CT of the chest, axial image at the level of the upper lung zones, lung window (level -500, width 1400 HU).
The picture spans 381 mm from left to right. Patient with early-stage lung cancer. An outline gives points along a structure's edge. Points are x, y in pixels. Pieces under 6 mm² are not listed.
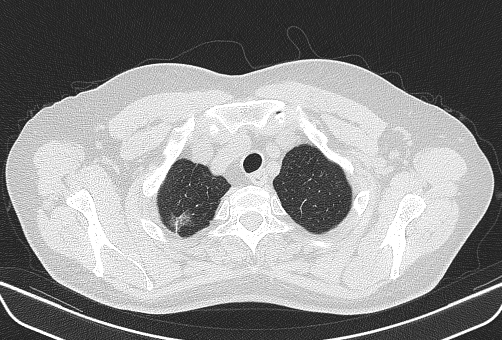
There is a nodule within the upper right lung, with aerated lung around it, measuring about 19 x 17 mm on this slice. Outline: 180,211 184,213 188,212 191,215 190,228 186,228 184,226 176,230 171,228 170,226 171,225 169,224 172,218 171,216. In keeping with the known early-stage lung cancer.